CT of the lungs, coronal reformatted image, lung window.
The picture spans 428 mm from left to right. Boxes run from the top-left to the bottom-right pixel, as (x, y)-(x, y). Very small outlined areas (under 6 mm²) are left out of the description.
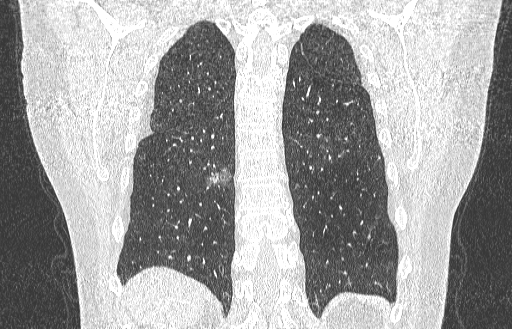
There is a nodule in the right lung, measuring about 25 x 21 mm on this plane. Position: (206, 165)-(234, 189). Suspicious for primary lung cancer.